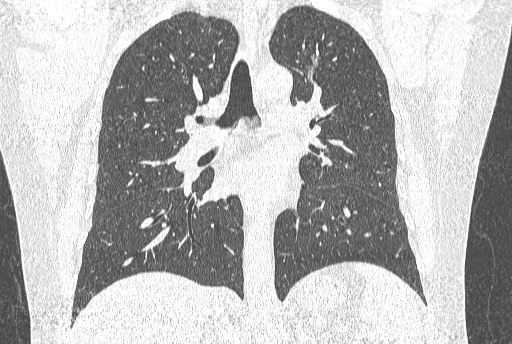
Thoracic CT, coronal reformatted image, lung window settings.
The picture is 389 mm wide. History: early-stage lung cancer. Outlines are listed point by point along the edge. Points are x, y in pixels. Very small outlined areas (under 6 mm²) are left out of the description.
Description: There is a nodule within the upper left lung, with aerated lung around it, measuring about 21 by 13 mm on this plane. Its edge follows 309,55 317,55 318,57 320,55 321,57 319,69 315,69 314,77 309,79 306,77 308,71 307,65 309,62 308,60.
Impression: In keeping with the known early-stage lung cancer.